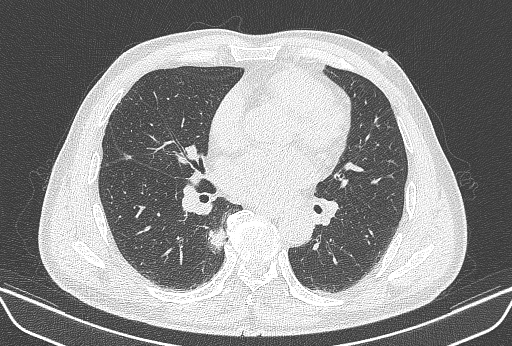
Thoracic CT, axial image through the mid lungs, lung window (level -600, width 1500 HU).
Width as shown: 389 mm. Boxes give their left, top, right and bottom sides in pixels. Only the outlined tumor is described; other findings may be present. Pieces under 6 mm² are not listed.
Findings: This slice shows a nodule within the mid right lung, toward the back, about 22 by 16 mm. Position: left=207, top=227, right=227, bottom=253.
Conclusion: Primary lung cancer should be considered.